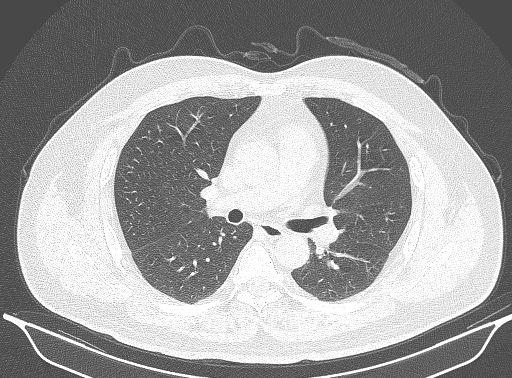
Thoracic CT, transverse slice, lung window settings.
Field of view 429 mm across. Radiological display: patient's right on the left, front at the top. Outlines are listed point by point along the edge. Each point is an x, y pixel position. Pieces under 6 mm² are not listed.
This slice shows a nodule in the mid right lung, surrounded by aerated lung, about 11 x 7 mm. The tumor is larger on the slices above. Its outline runs through 184,203 188,204 190,206 192,210 190,213 182,207 182,205.